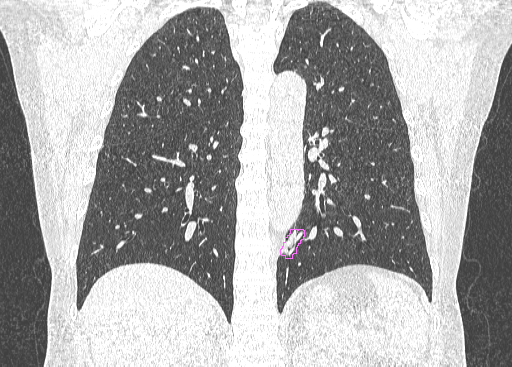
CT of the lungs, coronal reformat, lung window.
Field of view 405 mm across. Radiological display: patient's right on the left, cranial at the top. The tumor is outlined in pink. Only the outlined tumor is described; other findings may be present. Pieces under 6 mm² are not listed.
On this image: This plane shows a solid nodule in the lower left lung, about 2.6 x 1.3 cm.
Summary: Concerning for primary lung cancer.